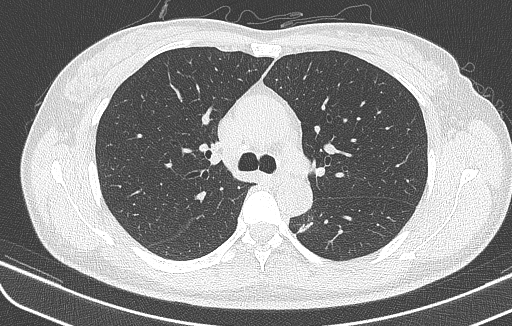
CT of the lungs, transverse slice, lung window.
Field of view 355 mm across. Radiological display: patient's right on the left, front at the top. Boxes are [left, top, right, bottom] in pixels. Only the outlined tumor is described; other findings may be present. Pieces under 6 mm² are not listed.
This slice shows a nodule within the left lung, posteriorly, about 7 x 5 mm. This slice lies near the upper end of the tumor. Position: [301, 225, 308, 232].